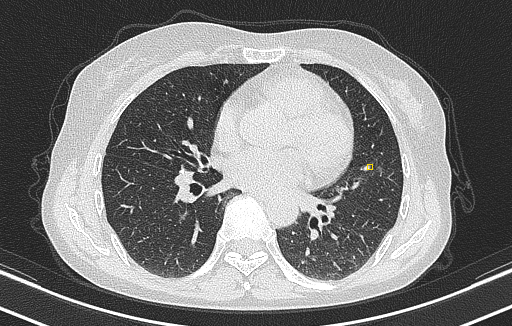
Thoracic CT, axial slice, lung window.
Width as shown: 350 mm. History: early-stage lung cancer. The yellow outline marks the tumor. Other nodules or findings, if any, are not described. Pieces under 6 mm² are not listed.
{"findings": "A nodule is seen within the left lung, with aerated lung around it; it measures about 4 x 4 mm here. This slice lies near the upper end of the tumor."}